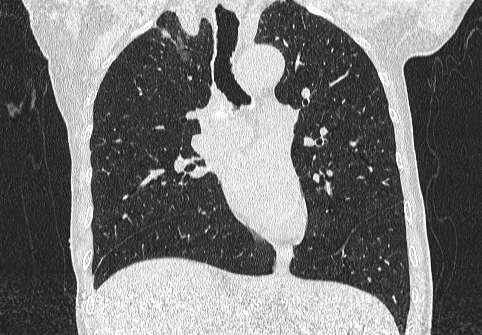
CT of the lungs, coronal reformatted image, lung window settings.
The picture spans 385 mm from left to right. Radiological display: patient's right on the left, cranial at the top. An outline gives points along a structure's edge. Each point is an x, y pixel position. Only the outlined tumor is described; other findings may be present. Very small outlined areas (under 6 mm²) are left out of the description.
On this image: There is a nodule within the upper right lung, with aerated lung around it, measuring about 32 x 14 mm on this plane. Its edge follows (159, 29) (168, 30) (170, 33) (172, 30) (174, 30) (177, 35) (181, 35) (182, 42) (187, 44) (187, 49) (184, 50) (186, 55) (185, 59) (182, 57) (179, 49) (174, 48) (174, 43) (172, 40) (170, 42) (168, 38) (162, 39) (162, 36) (159, 34).
IMPRESSION: Primary lung cancer should be considered.